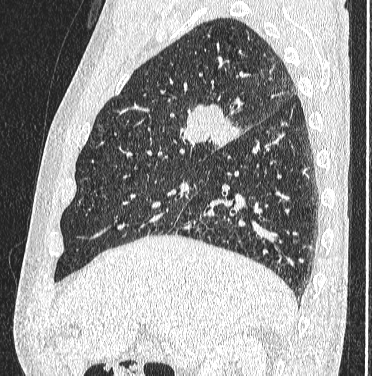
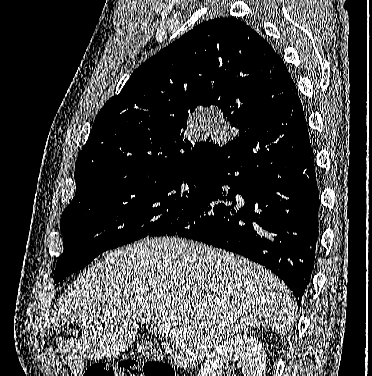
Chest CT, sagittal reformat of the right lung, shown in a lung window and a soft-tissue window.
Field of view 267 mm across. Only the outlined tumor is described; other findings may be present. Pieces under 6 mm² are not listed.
Description: A solid mass is seen in the mid right lung, surrounded by aerated lung; it measures about 42 by 36 mm here. It has a median density of about 30 HU.
Summary: Primary lung cancer should be considered.